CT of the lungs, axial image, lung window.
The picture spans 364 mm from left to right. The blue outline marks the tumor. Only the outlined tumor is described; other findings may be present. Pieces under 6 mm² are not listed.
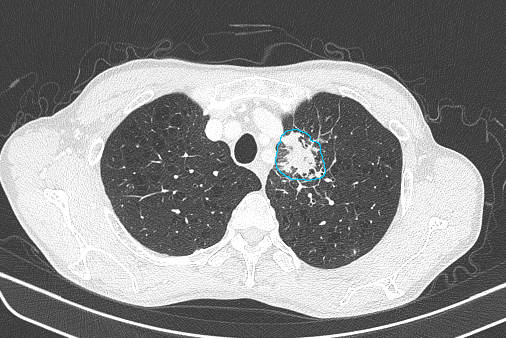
{"findings": "There is a mass in the upper left lung, measuring about 4.1 x 3.4 cm on this slice.", "impression": "Concerning for primary lung cancer."}